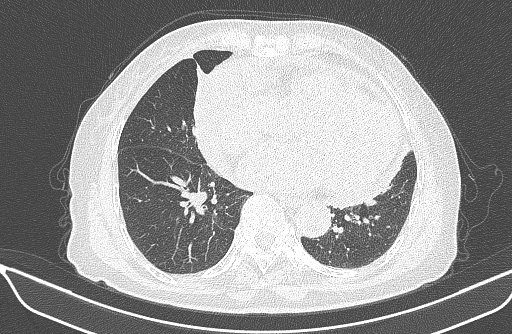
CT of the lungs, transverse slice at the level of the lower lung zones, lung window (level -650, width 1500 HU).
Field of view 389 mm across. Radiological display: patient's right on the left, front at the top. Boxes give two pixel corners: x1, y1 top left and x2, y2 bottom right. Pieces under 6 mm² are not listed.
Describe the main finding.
There is a nodule within the lower right lung, with aerated lung around it, posteriorly, measuring about 9 by 6 mm on this slice. This slice lies near the upper end of the tumor.
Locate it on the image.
Position: x1=212 y1=213 x2=218 y2=224.